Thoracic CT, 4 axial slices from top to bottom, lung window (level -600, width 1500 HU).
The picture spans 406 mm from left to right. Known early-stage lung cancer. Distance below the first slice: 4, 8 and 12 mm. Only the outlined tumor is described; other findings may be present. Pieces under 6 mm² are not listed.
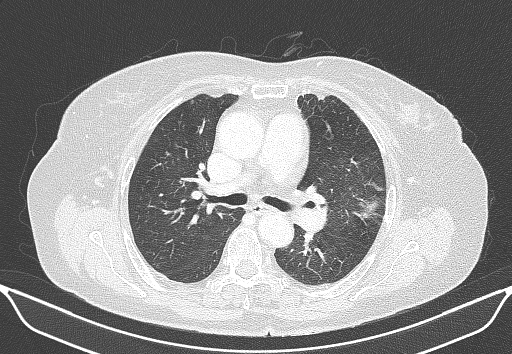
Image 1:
A nodule is seen within the mid left lung, with aerated lung around it; it measures about 2.1 x 1.6 cm here.
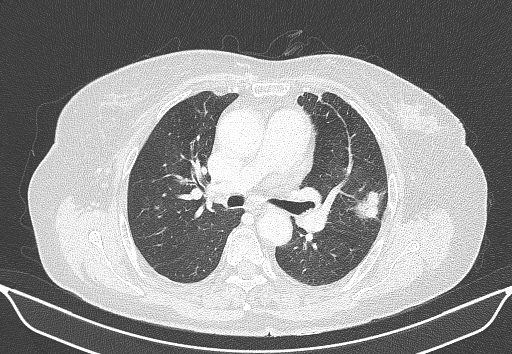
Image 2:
The nodule measures about 28 x 20 mm here.
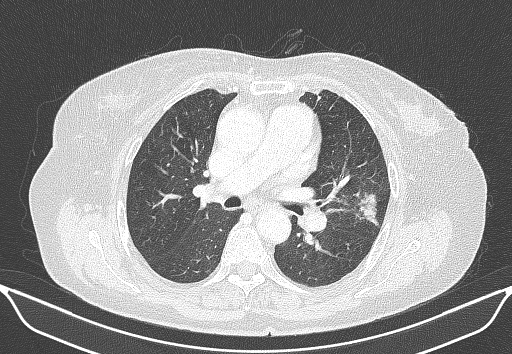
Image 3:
The nodule measures about 24 x 20 mm here.
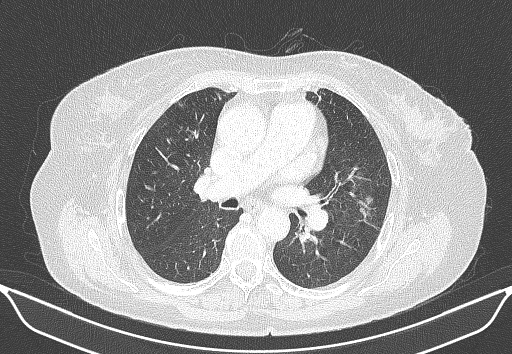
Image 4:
It measures about 21 by 12 mm on this slice.
Conclusion: The nodule measures 28 x 20 mm at its widest and spans 21 mm craniocaudally. In keeping with the known early-stage lung cancer.